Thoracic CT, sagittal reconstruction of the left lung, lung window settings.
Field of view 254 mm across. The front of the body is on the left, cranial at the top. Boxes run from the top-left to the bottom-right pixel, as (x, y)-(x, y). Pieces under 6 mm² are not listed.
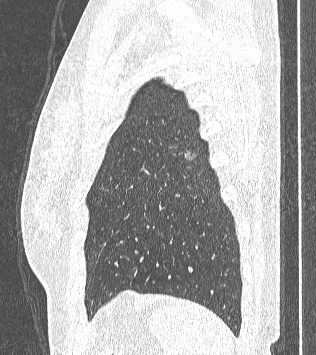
Findings: A nodule is seen in the mid left lung, surrounded by aerated lung; it measures about 13 x 10 mm here. Location on the image: (184, 148)-(197, 158).
IMPRESSION: Primary lung cancer should be considered.